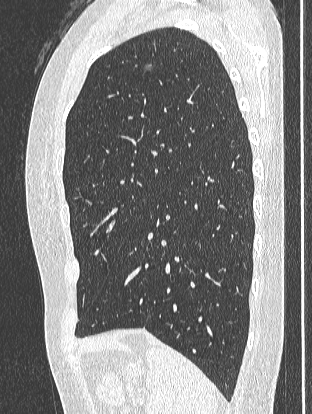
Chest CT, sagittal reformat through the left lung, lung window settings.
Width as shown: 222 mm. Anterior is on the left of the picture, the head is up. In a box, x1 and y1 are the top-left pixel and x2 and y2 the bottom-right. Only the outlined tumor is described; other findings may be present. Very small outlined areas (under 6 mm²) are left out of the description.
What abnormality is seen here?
A nodule is seen in the upper left lung, surrounded by aerated lung; it measures about 9 x 7 mm here. Primary lung cancer should be considered.
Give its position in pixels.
Location on the image: x1=142 y1=63 x2=151 y2=73.